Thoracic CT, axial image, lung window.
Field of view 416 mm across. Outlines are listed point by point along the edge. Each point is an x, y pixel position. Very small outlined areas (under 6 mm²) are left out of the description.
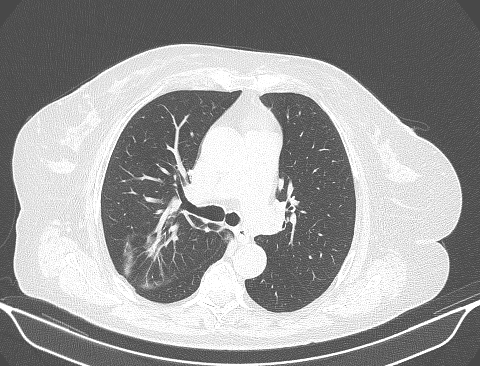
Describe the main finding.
A nodule is seen in the right lung, surrounded by aerated lung; it measures about 24 by 20 mm here. Concerning for primary lung cancer.
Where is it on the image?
Its edge follows 156,234 161,236 162,235 165,236 167,239 167,242 164,248 161,250 159,257 155,259 147,255 144,248 146,245 145,244 146,239.